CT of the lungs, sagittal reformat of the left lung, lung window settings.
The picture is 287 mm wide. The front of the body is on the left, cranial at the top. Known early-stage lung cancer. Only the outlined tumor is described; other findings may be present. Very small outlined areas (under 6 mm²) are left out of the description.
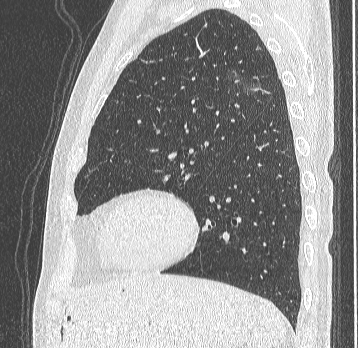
There is a lesion within the upper left lung, with aerated lung around it, toward the back, measuring about 2.6 x 1.8 cm on this plane. In keeping with the known early-stage lung cancer.